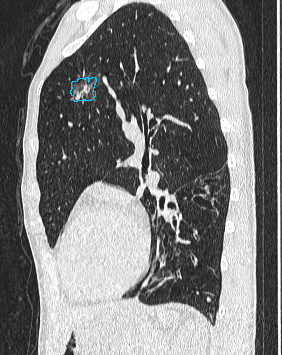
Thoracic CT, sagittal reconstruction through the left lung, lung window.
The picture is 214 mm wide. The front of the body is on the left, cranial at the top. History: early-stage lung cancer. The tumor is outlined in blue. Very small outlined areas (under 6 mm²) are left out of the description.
Findings: A nodule is seen in the upper left lung, surrounded by aerated lung, toward the front; it measures about 23 by 20 mm here.
Summary: In keeping with the known early-stage lung cancer.